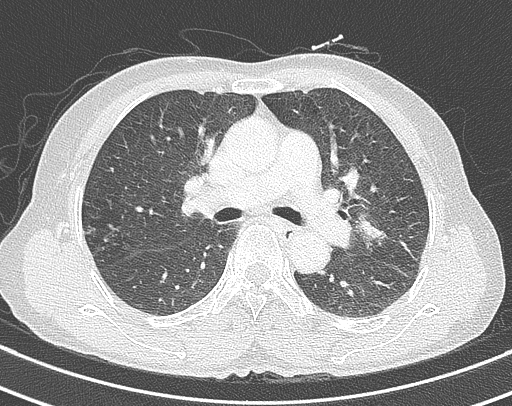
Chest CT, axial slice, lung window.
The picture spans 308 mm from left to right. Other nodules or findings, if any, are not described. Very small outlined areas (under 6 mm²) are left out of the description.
Description: Lesion in the left lung, surrounded by aerated lung, about 2.0 x 1.5 cm in this plane.
IMPRESSION: Primary lung cancer should be considered.